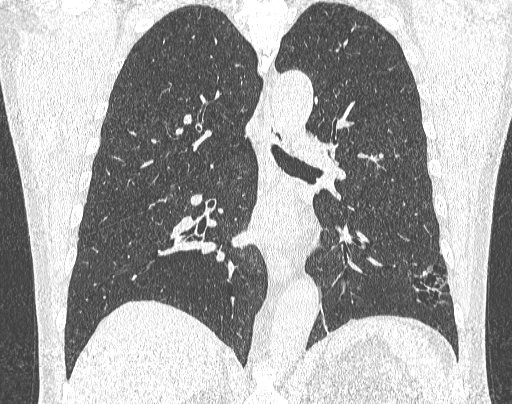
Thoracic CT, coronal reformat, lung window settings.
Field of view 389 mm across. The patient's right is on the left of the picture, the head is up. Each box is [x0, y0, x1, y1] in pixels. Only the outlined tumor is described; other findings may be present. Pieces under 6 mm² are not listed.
Mass in the lower left lung, about 36 by 32 mm in this plane. Its bounding box is [405, 262, 446, 307]. Primary lung cancer should be considered.